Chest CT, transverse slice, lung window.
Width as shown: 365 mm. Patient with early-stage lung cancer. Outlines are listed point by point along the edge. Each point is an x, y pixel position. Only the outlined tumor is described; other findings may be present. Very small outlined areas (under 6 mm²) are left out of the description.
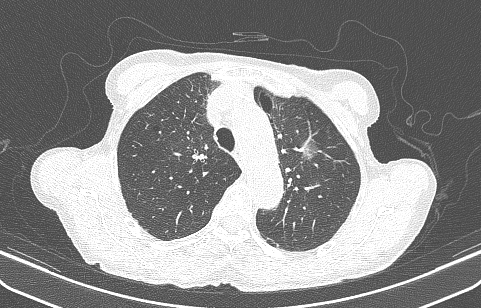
{"findings": "A nodule is seen within the upper left lung, with aerated lung around it; it measures about 1.6 x 1.4 cm here.", "position": "(310, 139) (313, 140) (317, 146) (315, 151) (317, 155) (313, 159) (305, 158) (302, 155) (303, 153) (300, 149) (301, 146).", "impression": "This is the known early-stage lung cancer."}